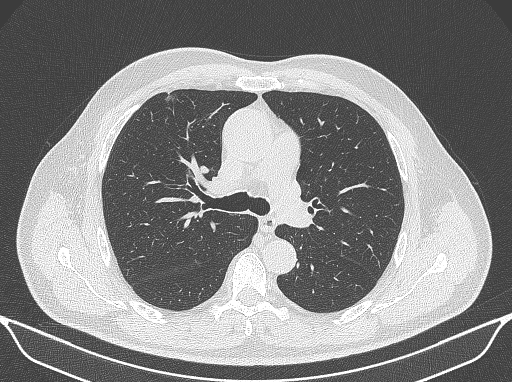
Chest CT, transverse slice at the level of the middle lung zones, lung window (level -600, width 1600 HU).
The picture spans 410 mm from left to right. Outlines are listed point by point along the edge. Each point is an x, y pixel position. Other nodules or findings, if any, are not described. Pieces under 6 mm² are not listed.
Findings: There is a nodule within the mid right lung, with aerated lung around it, anteriorly, measuring about 12 by 10 mm on this slice. Outline: (169, 94) (175, 94) (178, 97) (177, 101) (174, 102) (170, 106) (167, 105) (165, 99) (166, 96).
Impression: Concerning for primary lung cancer.